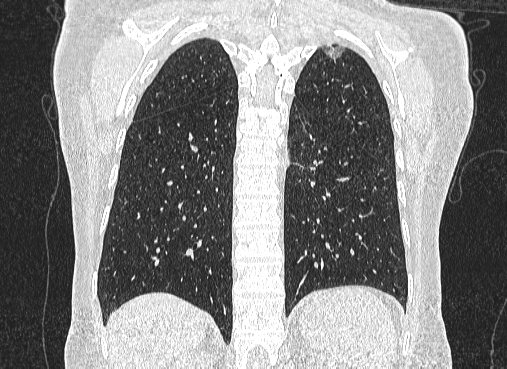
CT of the lungs, coronal reconstruction, lung window.
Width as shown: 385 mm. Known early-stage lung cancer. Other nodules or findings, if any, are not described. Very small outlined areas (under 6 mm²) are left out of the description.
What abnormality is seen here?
There is a nodule in the upper left lung, measuring about 17 x 14 mm on this plane. In keeping with the known early-stage lung cancer.